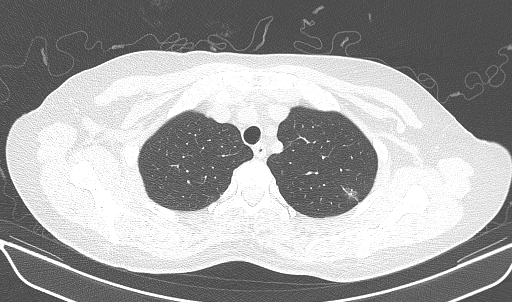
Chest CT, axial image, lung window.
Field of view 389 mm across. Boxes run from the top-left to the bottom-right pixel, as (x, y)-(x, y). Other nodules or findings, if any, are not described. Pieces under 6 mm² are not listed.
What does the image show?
A nodule is seen in the upper left lung, surrounded by aerated lung, toward the back; it measures about 13 x 11 mm here. Concerning for primary lung cancer.
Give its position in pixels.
It lies within (343, 188)-(359, 200).